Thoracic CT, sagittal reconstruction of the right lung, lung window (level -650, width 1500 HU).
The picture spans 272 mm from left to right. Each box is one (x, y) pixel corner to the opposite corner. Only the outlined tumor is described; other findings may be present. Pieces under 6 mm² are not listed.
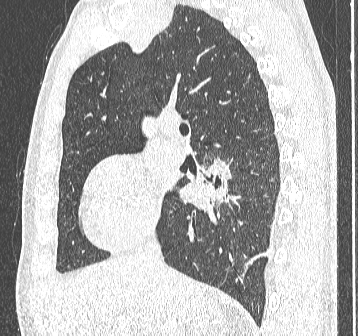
Findings: There is a nodule in the right lung, measuring about 3.6 x 2.5 cm on this plane. Location on the image: (206, 159) to (231, 204).
Conclusion: Suspicious for primary lung cancer.